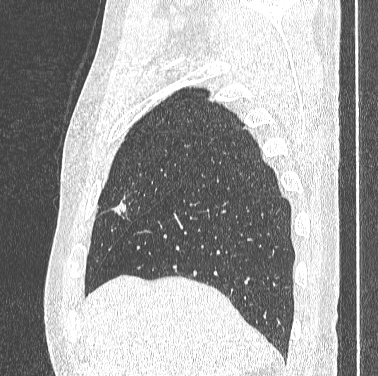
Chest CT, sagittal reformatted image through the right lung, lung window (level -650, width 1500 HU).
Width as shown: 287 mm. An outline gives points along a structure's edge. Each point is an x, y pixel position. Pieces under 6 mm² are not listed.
{"findings": "This plane shows a solid nodule in the right lung, surrounded by aerated lung, toward the front, about 14 by 11 mm.", "position": "121,199 125,201 125,210 121,212 119,215 116,215 114,212 112,212 112,207 115,207 118,201.", "impression": "Primary lung cancer should be considered."}